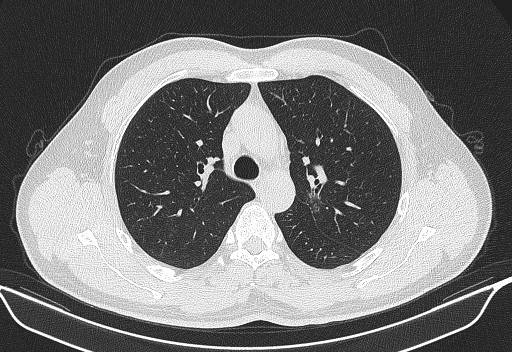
Thoracic CT, axial slice, lung window.
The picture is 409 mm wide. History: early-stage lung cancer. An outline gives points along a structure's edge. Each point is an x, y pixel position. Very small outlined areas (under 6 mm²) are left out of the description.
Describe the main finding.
Two separate areas of tumor are outlined on this slice. The tumor lies in the left lung, surrounded by aerated lung. Part 1 measures about 1.0 x 1.0 cm. Part 2 measures about 7 by 5 mm. The tumor is larger on the slices above.
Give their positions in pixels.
Part 1. Its outline runs through (313, 204) (319, 205) (318, 215) (314, 215) (313, 213) (310, 212) (313, 209) (312, 207). Part 2. Outline: (309, 196) (316, 196) (316, 199) (312, 200) (309, 198).